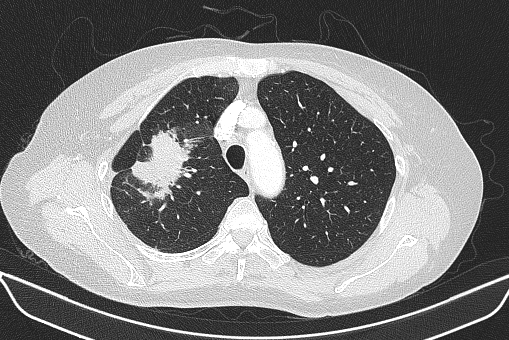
CT of the chest, axial image, lung window.
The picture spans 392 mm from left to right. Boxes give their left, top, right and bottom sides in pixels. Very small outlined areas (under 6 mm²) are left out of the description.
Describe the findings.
This slice shows a solid mass within the upper right lung, with aerated lung around it, about 54 x 39 mm. Suspicious for primary lung cancer.
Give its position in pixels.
Position: left=130, top=133, right=193, bottom=185.